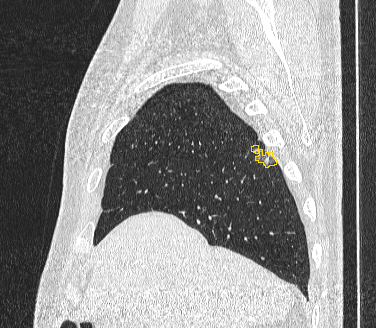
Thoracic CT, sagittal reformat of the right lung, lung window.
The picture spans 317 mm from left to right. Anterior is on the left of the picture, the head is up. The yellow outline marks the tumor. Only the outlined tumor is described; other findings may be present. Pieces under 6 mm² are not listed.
Two separate areas of tumor are outlined on this plane. The tumor lies in the mid right lung, toward the back. Part 1 measures about 18 by 12 mm. Part 2 measures about 7 by 6 mm. This plane passes near the tumor's edge.